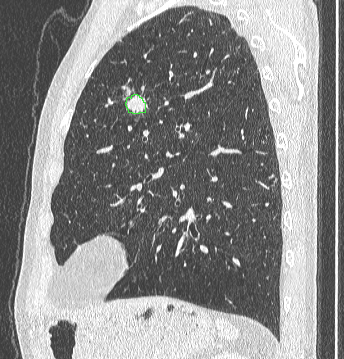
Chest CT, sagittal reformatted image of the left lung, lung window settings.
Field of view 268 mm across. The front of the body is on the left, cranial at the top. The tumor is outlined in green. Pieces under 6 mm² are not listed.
Findings: A nodule is seen in the left lung, surrounded by aerated lung; it measures about 17 by 14 mm here.
Conclusion: Suspicious for primary lung cancer.